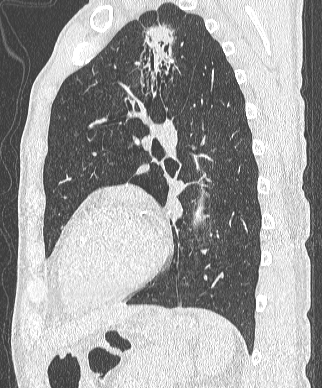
CT of the lungs, sagittal reformat of the left lung, lung window.
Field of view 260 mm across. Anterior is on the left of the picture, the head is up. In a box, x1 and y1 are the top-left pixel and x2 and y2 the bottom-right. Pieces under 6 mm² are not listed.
This plane shows a mass in the upper left lung, surrounded by aerated lung, about 63 by 37 mm. Its bounding box is x1=139 y1=21 x2=181 y2=97. Concerning for primary lung cancer.